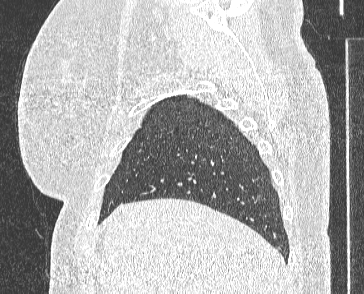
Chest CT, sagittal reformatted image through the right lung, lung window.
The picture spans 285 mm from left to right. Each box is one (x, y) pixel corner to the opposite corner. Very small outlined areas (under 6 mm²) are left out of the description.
On this image: Nodule in the lower right lung, surrounded by aerated lung, posteriorly, about 9 x 8 mm in this plane. Position: (253, 194) to (261, 203).
IMPRESSION: Primary lung cancer should be considered.